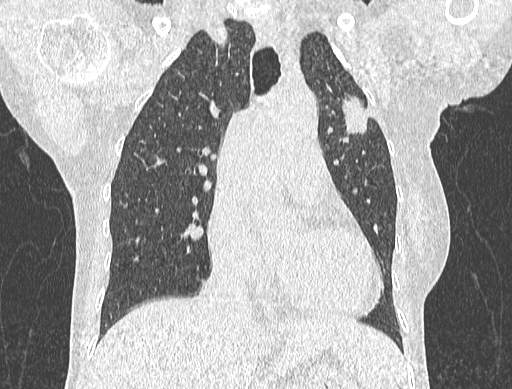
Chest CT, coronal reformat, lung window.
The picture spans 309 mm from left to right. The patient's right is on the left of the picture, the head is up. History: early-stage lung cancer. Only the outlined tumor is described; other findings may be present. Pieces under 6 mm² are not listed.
Findings: This plane shows a solid nodule within the left lung, about 27 x 18 mm.
Summary: This is the known early-stage lung cancer.